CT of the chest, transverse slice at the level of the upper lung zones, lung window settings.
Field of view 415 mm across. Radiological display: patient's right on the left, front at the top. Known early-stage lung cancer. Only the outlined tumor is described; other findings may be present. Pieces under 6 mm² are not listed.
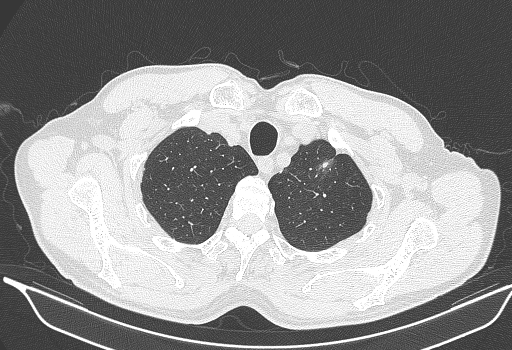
FINDINGS: A nodule is seen within the upper left lung, with aerated lung around it, anteriorly; it measures about 15 x 10 mm here. This slice lies near the upper end of the tumor.